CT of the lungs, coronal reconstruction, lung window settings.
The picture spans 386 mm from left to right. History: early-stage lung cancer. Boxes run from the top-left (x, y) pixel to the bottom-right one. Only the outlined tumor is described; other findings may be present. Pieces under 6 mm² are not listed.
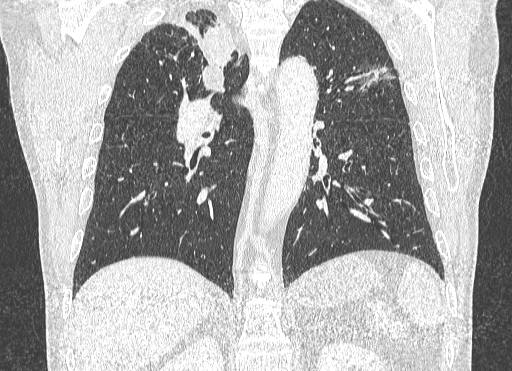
Description: There is a mass in the upper left lung, surrounded by aerated lung, measuring about 34 by 23 mm on this plane. Its bounding box is (355, 58) to (396, 93).
Summary: This is the known early-stage lung cancer.